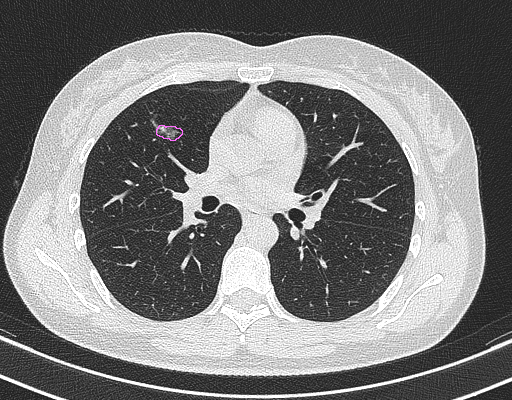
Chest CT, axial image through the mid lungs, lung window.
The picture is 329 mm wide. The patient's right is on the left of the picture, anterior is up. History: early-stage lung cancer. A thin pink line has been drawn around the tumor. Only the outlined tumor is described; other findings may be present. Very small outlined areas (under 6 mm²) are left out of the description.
- Findings: This slice shows a nodule within the mid right lung, with aerated lung around it, toward the front, about 16 x 8 mm.
- Impression: This is the known early-stage lung cancer.